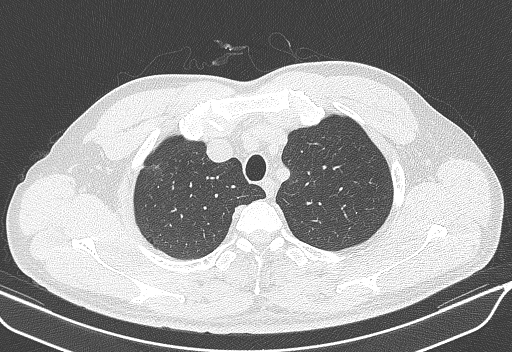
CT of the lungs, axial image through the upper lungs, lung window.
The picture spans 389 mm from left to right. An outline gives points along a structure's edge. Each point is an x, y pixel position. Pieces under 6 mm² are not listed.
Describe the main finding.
This slice shows a nodule in the upper right lung, surrounded by aerated lung, about 11 x 6 mm. The tumor is larger on the slices below.
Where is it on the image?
Its edge follows 156,162 159,164 158,168 156,170 154,169 149,173 147,170 151,166 153,166.